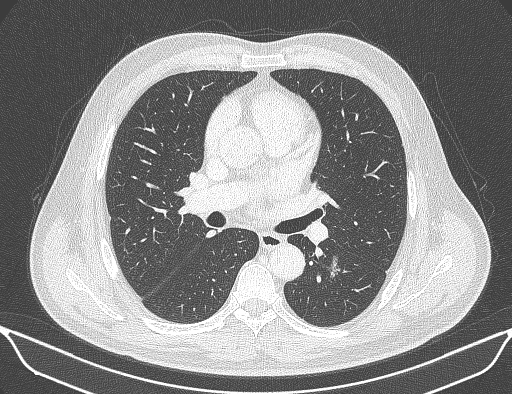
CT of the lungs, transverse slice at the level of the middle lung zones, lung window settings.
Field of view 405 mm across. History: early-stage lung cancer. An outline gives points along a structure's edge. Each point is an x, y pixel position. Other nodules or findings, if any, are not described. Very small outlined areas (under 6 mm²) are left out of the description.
FINDINGS: A nodule is seen in the mid left lung, surrounded by aerated lung, toward the back; it measures about 19 by 13 mm here. Its outline runs through (334, 256) (337, 257) (338, 259) (337, 266) (340, 269) (340, 272) (337, 277) (332, 279) (325, 268) (331, 261) (332, 257).
Summary: In keeping with the known early-stage lung cancer.